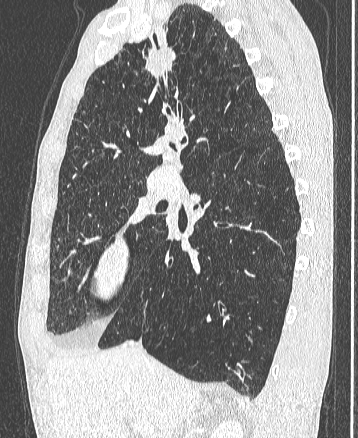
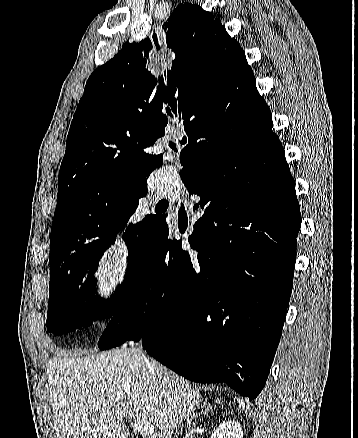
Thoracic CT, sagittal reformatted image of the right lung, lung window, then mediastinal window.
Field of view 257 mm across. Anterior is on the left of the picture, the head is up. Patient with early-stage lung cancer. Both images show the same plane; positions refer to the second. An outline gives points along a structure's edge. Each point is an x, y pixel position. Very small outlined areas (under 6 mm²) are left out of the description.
Findings: A solid nodule is seen within the upper right lung; it measures about 30 x 26 mm here. It has a median density of about 25 HU. Outline: 152,38 168,40 176,50 172,70 168,70 164,77 154,77 151,72 145,68 145,57 152,48.
Conclusion: In keeping with the known early-stage lung cancer.